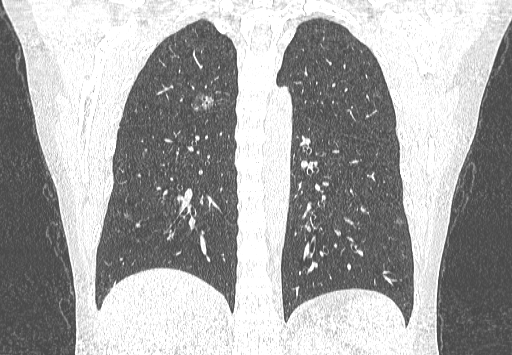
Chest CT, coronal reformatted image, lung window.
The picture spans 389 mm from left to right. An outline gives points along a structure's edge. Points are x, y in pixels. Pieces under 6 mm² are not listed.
There is a nodule within the right lung, with aerated lung around it, measuring about 2.1 x 1.8 cm on this plane. Outline: 199,91 204,91 205,93 207,91 212,91 212,96 215,101 215,107 212,107 211,110 207,111 196,111 194,108 191,107 192,100 199,94. Primary lung cancer should be considered.